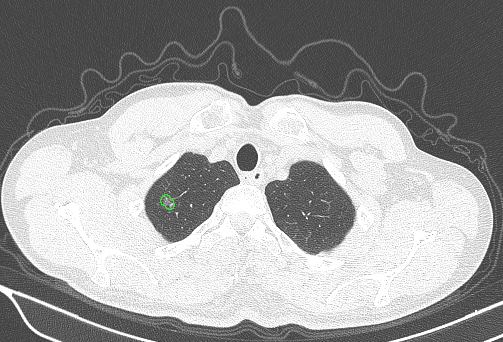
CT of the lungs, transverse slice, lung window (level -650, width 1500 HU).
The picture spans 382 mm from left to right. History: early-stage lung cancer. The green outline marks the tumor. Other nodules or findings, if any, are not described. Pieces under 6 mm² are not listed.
A nodule is seen in the upper right lung, surrounded by aerated lung; it measures about 12 x 8 mm here. This is the known early-stage lung cancer.